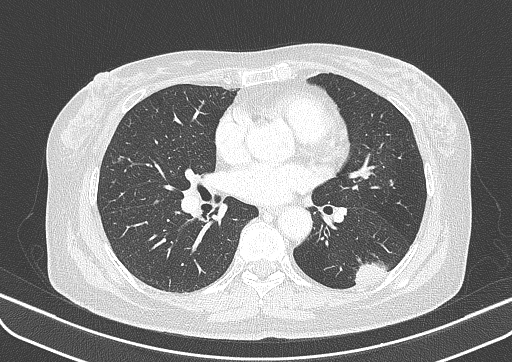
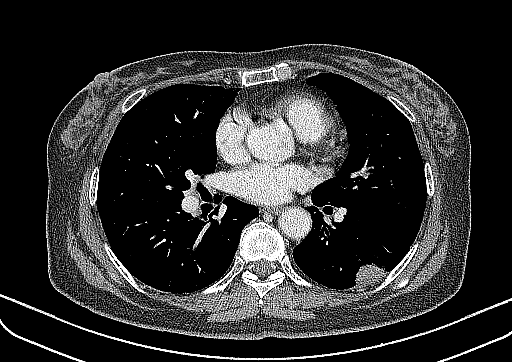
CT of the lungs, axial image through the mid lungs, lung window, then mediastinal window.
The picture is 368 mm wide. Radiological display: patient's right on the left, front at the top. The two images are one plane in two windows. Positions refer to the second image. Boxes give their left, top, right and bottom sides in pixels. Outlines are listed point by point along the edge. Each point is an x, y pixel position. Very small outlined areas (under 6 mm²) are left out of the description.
Findings: The outlined tumor is cut in two separate parts on this slice. The tumor lies within the mid left lung, posteriorly. Part 1 measures about 24 x 19 mm. Part 2 measures about 6 x 3 mm. The largest has a median density of about 40 HU. Part 1. Its outline runs through (371, 262) (373, 263) (376, 262) (376, 266) (380, 269) (384, 275) (383, 277) (380, 276) (377, 281) (369, 285) (367, 284) (366, 286) (360, 289) (357, 286) (358, 284) (353, 282) (352, 279) (355, 276) (355, 272) (359, 269) (361, 264) (365, 263) (368, 265). Part 2. Its bounding box is left=385, top=265, right=389, bottom=271.
Conclusion: Primary lung cancer should be considered.